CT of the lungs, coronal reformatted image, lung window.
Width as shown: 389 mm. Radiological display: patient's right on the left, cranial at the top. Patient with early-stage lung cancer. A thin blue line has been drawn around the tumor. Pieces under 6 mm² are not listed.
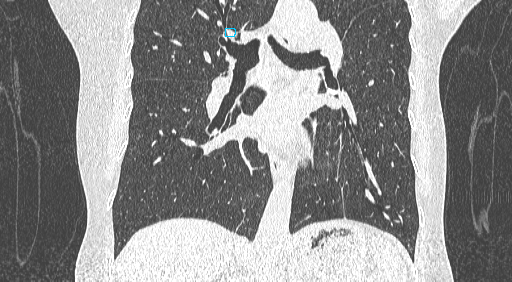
Findings: Lesion in the right lung, about 8 by 7 mm in this plane. Only the margin of the tumor lies in this plane.